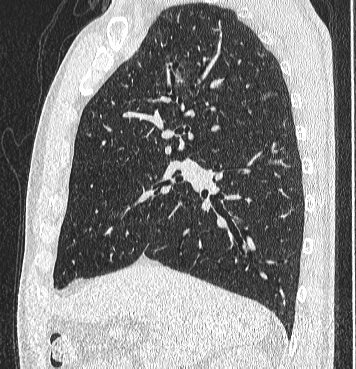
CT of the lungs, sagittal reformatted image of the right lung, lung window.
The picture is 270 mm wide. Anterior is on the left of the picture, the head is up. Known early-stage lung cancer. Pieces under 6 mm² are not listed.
Description: There is a ground-glass nodule in the upper right lung, surrounded by aerated lung, measuring about 2.4 x 1.9 cm on this plane.
Summary: This is the known early-stage lung cancer.